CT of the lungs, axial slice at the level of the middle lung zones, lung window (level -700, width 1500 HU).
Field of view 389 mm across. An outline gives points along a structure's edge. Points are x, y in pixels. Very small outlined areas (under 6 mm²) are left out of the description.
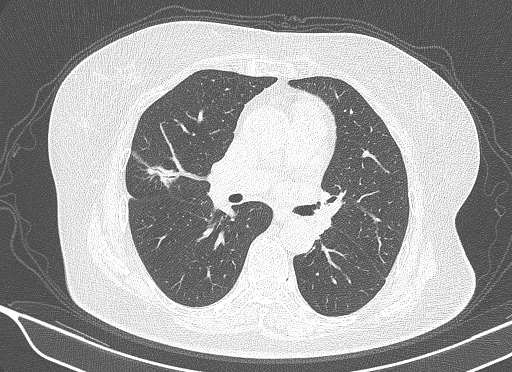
Findings: A solid nodule is seen in the mid right lung, surrounded by aerated lung; it measures about 25 by 16 mm here. Its outline runs through 160,165 166,169 170,168 175,170 179,175 177,180 171,182 169,186 167,187 164,186 163,183 159,179 149,174 148,172 149,168 150,169 154,166.
Summary: Primary lung cancer should be considered.